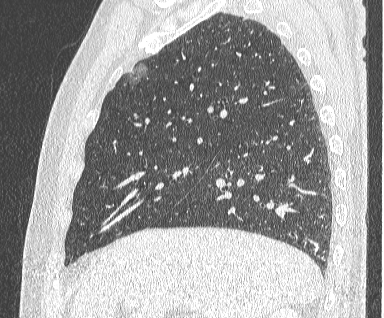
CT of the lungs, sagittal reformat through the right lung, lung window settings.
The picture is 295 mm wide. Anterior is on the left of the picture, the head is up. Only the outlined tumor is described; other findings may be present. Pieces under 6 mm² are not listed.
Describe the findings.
Nodule in the upper right lung, anteriorly, about 19 by 14 mm in this plane. Primary lung cancer should be considered.